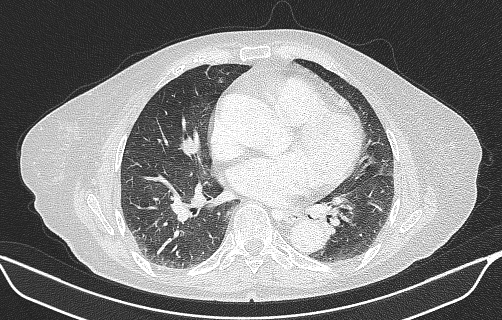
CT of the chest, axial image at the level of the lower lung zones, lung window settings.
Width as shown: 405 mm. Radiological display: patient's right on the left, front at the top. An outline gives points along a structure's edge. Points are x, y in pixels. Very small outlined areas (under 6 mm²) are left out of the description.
This slice shows a solid nodule in the lower right lung, surrounded by aerated lung, about 24 by 17 mm. Its outline runs through (187, 132) (189, 132) (191, 134) (190, 138) (192, 140) (197, 141) (200, 144) (200, 148) (197, 150) (199, 156) (196, 159) (189, 157) (180, 148) (181, 146) (180, 143). Suspicious for primary lung cancer.